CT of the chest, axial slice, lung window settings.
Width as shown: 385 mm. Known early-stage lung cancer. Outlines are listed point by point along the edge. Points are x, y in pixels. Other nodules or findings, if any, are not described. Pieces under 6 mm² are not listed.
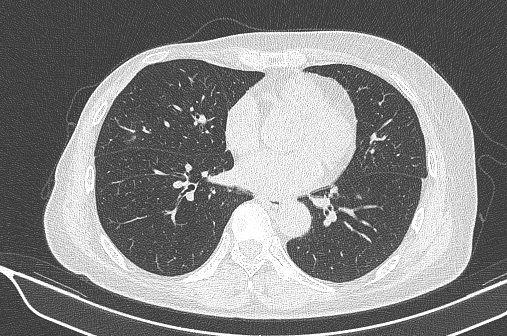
Findings: A nodule is seen in the right lung, surrounded by aerated lung; it measures about 11 by 8 mm here. Its edge follows (127, 134) (131, 138) (135, 134) (138, 137) (133, 142) (128, 143) (125, 140) (126, 138) (125, 136).
IMPRESSION: In keeping with the known early-stage lung cancer.